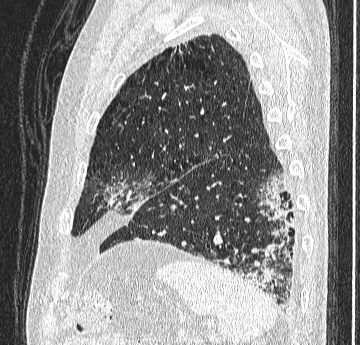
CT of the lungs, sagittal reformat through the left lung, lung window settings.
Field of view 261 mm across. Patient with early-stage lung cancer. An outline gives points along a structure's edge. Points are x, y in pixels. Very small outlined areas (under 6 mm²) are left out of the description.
FINDINGS: There is a nodule within the upper left lung, measuring about 10 by 6 mm on this plane. Only the margin of the tumor lies in this plane. Its edge follows (183, 41) (185, 44) (187, 44) (187, 47) (184, 47) (183, 49) (176, 49) (175, 44) (182, 43).